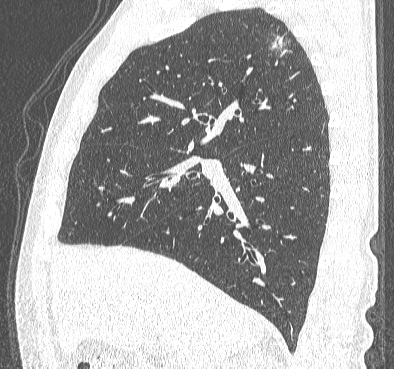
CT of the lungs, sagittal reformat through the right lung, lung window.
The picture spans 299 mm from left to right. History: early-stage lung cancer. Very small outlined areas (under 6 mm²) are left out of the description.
Nodule in the upper right lung, surrounded by aerated lung, toward the back, about 22 x 19 mm in this plane. This is the known early-stage lung cancer.